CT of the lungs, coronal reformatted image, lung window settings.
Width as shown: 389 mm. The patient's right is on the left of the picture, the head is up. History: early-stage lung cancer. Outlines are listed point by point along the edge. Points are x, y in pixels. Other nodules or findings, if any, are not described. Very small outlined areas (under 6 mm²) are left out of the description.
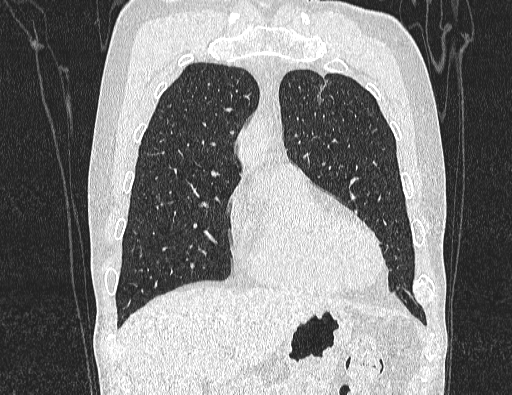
Findings: There is a nodule within the upper left lung, with aerated lung around it, measuring about 26 x 9 mm on this plane. This plane passes near the tumor's edge. Outline: 321,78 323,79 329,78 330,85 326,88 326,90 320,91 320,95 324,100 320,101 320,110 319,110 319,104 317,99 318,86.